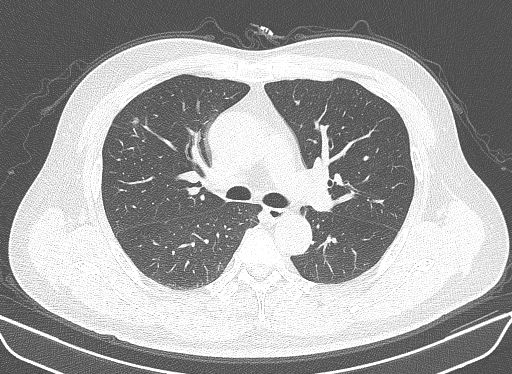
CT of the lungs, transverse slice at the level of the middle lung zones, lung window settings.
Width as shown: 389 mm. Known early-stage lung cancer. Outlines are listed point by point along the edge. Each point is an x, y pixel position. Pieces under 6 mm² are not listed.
There is a nodule in the mid right lung, surrounded by aerated lung, toward the front, measuring about 10 x 7 mm on this slice. This slice lies near the lower end of the tumor. Its outline runs through 134,119 137,119 140,121 140,124 137,126 136,130 132,129 133,125 132,121.